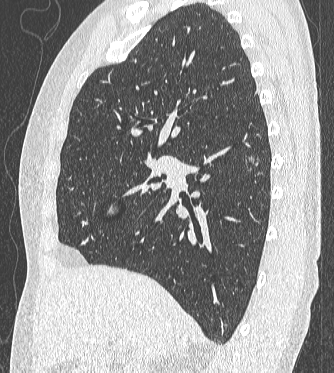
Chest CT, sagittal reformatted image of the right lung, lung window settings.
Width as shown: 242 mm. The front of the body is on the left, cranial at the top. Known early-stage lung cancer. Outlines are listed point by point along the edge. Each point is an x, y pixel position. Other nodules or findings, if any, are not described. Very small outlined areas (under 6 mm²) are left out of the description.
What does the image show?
This plane shows a nodule in the mid right lung, surrounded by aerated lung, toward the back, about 10 x 6 mm. This plane passes near the tumor's edge.
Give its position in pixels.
Outline: 248,155 254,156 253,162 251,163 251,167 249,167 249,160 247,158.